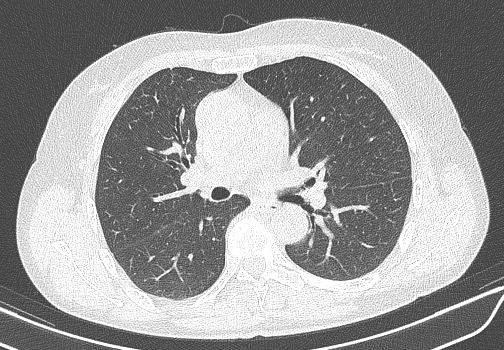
CT of the chest, 4 axial slices from top to bottom, lung window (level -650, width 1500 HU).
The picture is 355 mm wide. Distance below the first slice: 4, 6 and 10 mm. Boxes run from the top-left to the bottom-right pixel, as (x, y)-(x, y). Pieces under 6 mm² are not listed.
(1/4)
A nodule is seen within the mid right lung, with aerated lung around it, anteriorly; it measures about 1.7 x 1.0 cm here.
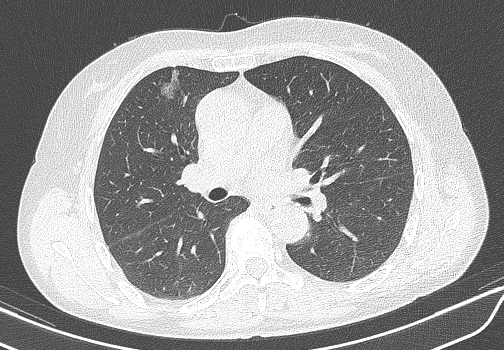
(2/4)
It measures about 23 by 12 mm on this slice.
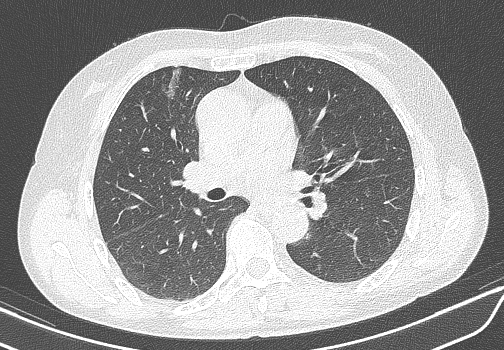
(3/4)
At this level it is about 2.2 x 1.1 cm.
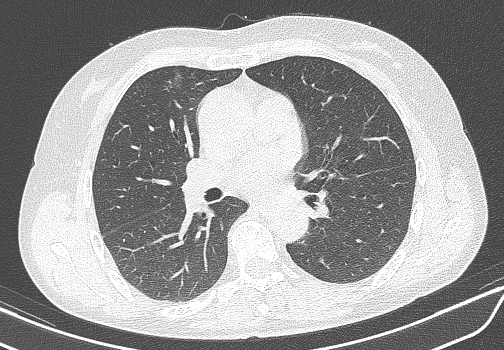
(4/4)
The nodule measures about 10 by 5 mm here. The tumor is larger on the slices above. Location on the image: (171, 75)-(180, 87).
IMPRESSION: The nodule measures 23 by 12 mm at its widest and spans 12 mm craniocaudally. Suspicious for primary lung cancer.